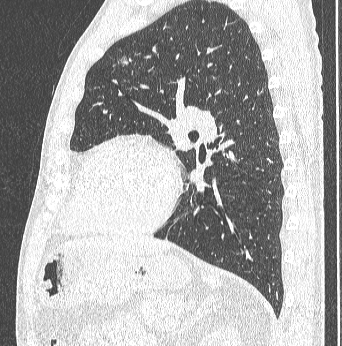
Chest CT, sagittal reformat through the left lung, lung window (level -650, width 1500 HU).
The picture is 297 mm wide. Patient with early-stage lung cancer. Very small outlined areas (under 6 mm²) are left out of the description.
Description: There is a nodule in the upper left lung, surrounded by aerated lung, anteriorly, measuring about 18 x 12 mm on this plane.
Conclusion: In keeping with the known early-stage lung cancer.